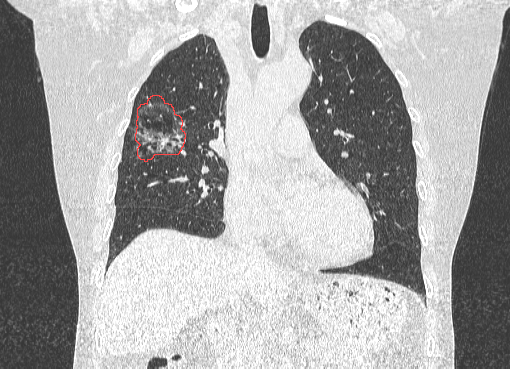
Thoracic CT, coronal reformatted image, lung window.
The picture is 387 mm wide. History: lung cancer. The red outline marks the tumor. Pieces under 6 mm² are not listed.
{"findings": "A mass is seen in the mid right lung, surrounded by aerated lung; it measures about 5.0 x 3.9 cm here.", "impression": "This is the known lung cancer."}